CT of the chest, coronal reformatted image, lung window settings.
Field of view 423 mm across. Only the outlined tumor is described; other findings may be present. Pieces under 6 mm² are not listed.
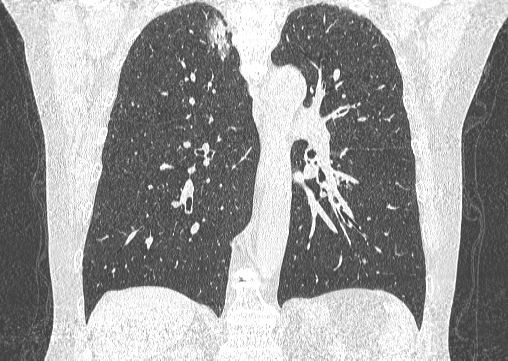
On this image: Mass within the upper right lung, about 36 x 22 mm in this plane.
IMPRESSION: Suspicious for primary lung cancer.